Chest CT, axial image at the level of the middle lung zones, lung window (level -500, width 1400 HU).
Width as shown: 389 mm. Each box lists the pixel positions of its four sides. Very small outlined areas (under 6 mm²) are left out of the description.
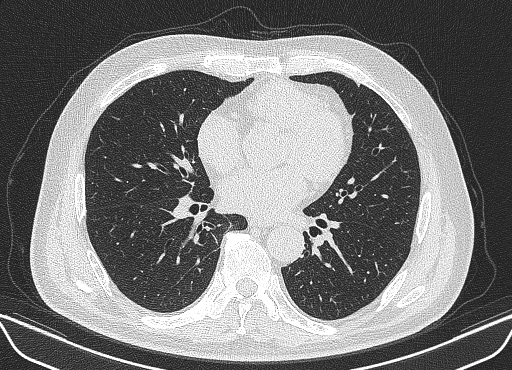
Description: A nodule is seen within the mid right lung, with aerated lung around it; it measures about 11 x 8 mm here. It lies within left=141, top=202, right=153, bottom=211.
Summary: Concerning for primary lung cancer.